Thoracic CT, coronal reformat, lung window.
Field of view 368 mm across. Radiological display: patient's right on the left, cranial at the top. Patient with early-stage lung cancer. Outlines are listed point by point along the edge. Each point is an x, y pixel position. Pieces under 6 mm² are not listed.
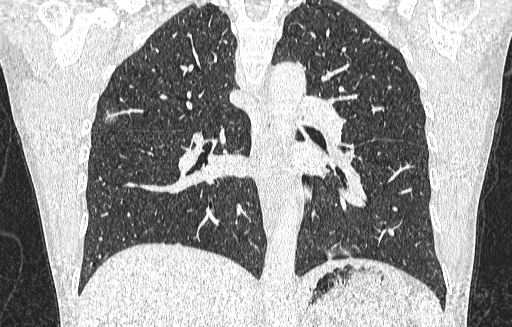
On this image: A nodule is seen in the mid right lung, surrounded by aerated lung; it measures about 15 x 12 mm here. Its outline runs through 108,109 119,110 119,119 115,123 108,124 105,121 103,121 103,115 107,113.
Summary: This is the known early-stage lung cancer.